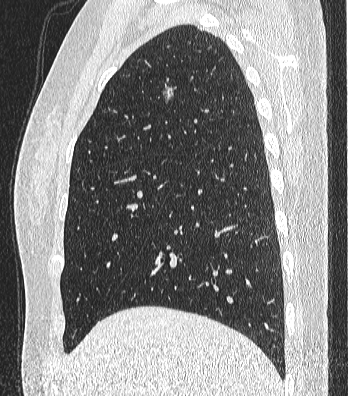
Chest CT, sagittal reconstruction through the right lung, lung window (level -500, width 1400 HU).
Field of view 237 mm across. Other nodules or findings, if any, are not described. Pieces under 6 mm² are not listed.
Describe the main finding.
A nodule is seen within the upper right lung, with aerated lung around it; it measures about 16 by 11 mm here. Suspicious for primary lung cancer.